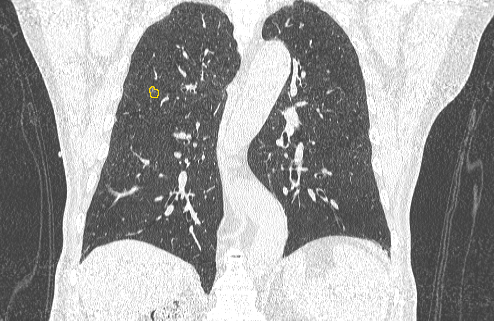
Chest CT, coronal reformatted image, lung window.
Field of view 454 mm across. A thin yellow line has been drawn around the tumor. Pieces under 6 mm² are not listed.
FINDINGS: There is a ground-glass nodule within the right lung, with aerated lung around it, measuring about 10 by 8 mm on this plane.
Summary: Primary lung cancer should be considered.